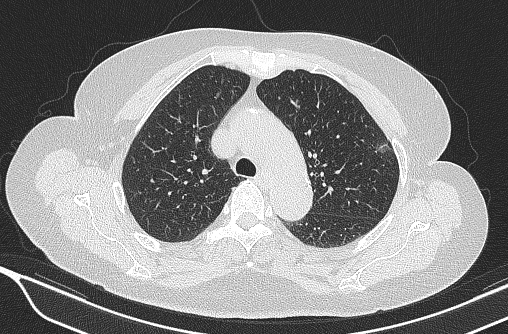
CT of the lungs, series of 4 axial images, cranial to caudal, lung window.
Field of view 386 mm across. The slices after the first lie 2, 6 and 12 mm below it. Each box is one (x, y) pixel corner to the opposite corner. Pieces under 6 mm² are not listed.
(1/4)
A nodule is seen in the upper left lung, surrounded by aerated lung; it measures about 9 x 7 mm here. The tumor is larger on the slices below. Its bounding box is (378, 141) to (386, 151).
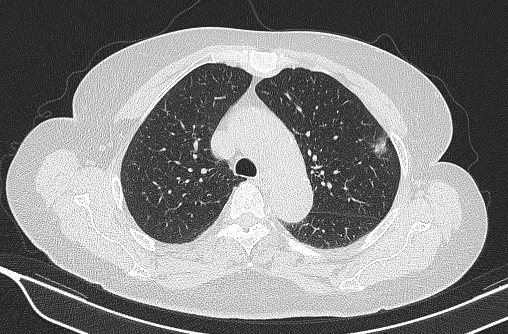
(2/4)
It measures about 1.6 x 1.3 cm on this slice. Location on the image: (371, 136) to (387, 154).
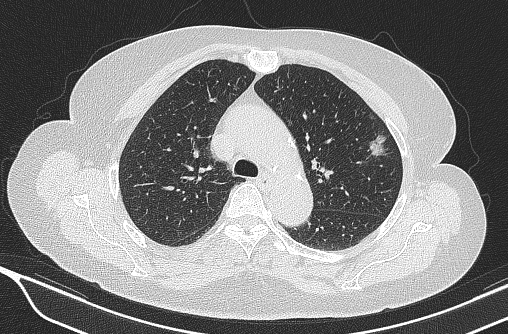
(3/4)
Nodule in the left lung, surrounded by aerated lung, about 1.8 x 1.7 cm in this plane. Its bounding box is (368, 135) to (388, 157).
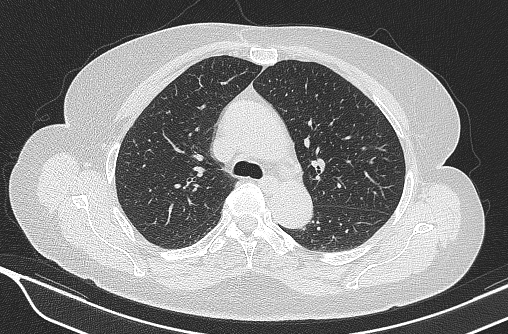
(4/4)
The nodule measures about 10 by 7 mm here. This slice lies near the lower end of the tumor. Location on the image: (375, 144) to (386, 152).
Conclusion: The nodule measures 18 by 17 mm at its widest and spans 19 mm craniocaudally. Suspicious for primary lung cancer.